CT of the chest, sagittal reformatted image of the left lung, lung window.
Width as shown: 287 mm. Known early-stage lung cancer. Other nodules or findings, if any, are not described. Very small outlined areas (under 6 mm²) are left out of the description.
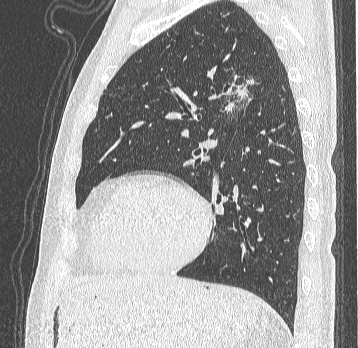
Findings: A mass is seen within the left lung, with aerated lung around it, posteriorly; it measures about 3.7 x 2.4 cm here.
Impression: This is the known early-stage lung cancer.